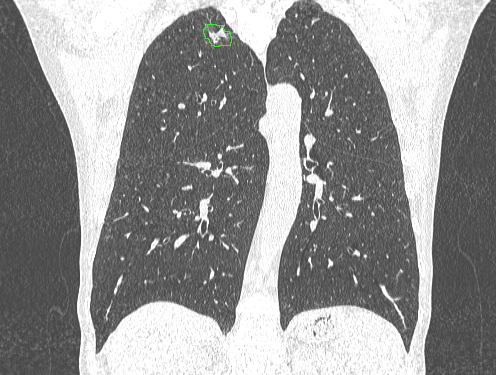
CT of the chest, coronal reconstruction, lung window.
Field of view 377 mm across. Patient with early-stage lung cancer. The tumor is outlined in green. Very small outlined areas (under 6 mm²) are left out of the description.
Description: Nodule in the upper right lung, about 22 by 16 mm in this plane.
Conclusion: This is the known early-stage lung cancer.